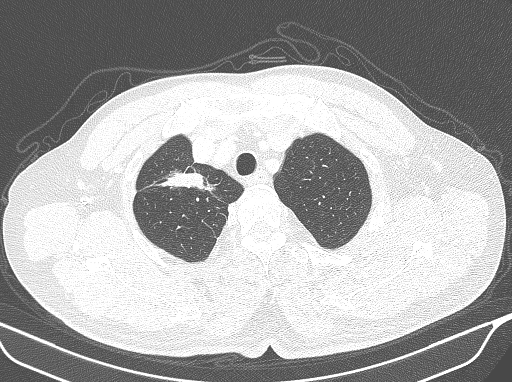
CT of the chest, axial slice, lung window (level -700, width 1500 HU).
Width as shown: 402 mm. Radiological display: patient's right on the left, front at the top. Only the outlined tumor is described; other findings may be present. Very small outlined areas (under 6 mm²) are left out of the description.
Findings: This slice shows a solid mass in the upper right lung, surrounded by aerated lung, about 3.7 x 1.5 cm.
Summary: Concerning for primary lung cancer.